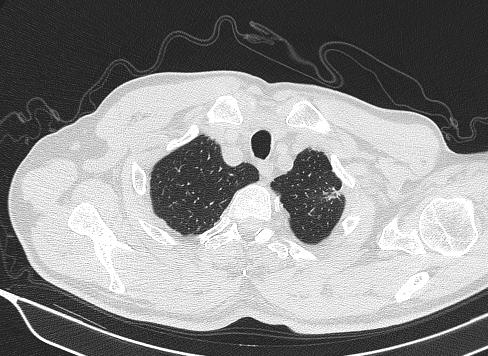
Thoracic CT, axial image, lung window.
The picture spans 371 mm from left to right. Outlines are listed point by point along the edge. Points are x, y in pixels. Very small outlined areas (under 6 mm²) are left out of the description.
A nodule is seen within the upper left lung, with aerated lung around it; it measures about 12 by 10 mm here. Its outline runs through 329,188 334,188 338,191 338,194 335,195 333,199 330,199 328,196 323,194 323,191. Suspicious for primary lung cancer.